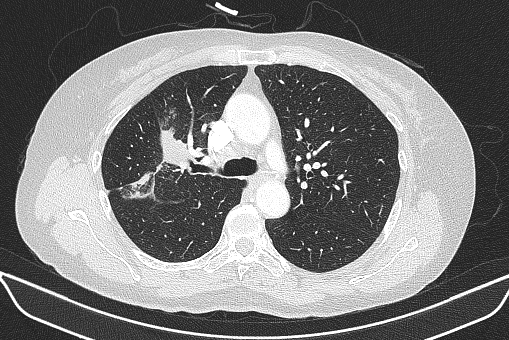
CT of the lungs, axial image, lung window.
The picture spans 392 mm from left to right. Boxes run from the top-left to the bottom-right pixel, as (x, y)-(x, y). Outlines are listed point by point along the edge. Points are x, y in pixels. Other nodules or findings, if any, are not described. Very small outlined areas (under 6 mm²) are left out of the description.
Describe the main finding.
Three separate areas of tumor are outlined on this slice. The tumor lies within the right lung. Part 1 measures about 27 x 24 mm. Part 2 measures about 22 by 10 mm. Part 3 measures about 8 x 6 mm. Primary lung cancer should be considered.
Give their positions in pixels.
Part 1. Its edge follows (165, 137) (175, 137) (178, 141) (182, 141) (184, 143) (182, 147) (184, 150) (184, 155) (181, 160) (176, 162) (177, 166) (175, 168) (170, 166) (168, 168) (161, 168) (159, 166) (159, 157) (163, 155) (163, 148) (159, 147) (157, 143). Part 2. Its edge follows (152, 169) (156, 170) (155, 173) (151, 174) (153, 177) (156, 177) (156, 179) (152, 179) (147, 182) (146, 185) (142, 188) (139, 188) (132, 183) (134, 179) (139, 176) (142, 176) (147, 172) (150, 173). Part 3. Position: (163, 128)-(172, 134).